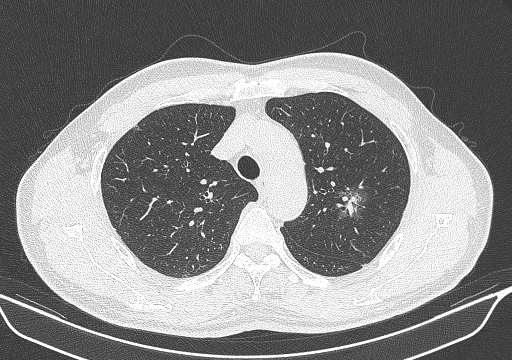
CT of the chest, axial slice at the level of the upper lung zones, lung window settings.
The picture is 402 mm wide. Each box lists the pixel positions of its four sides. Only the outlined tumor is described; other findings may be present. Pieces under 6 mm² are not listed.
FINDINGS: This slice shows a lesion in the upper left lung, surrounded by aerated lung, about 30 by 25 mm. Position: left=336, top=188, right=368, bottom=219.
Impression: Primary lung cancer should be considered.